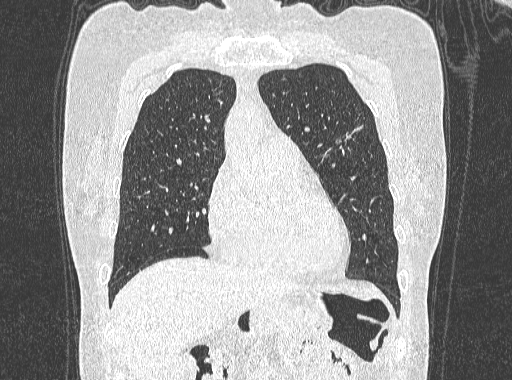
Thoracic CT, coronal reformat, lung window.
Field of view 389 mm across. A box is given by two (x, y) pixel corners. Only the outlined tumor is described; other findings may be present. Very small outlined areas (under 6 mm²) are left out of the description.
Findings: This plane shows a nodule in the mid left lung, surrounded by aerated lung, about 1.4 x 1.0 cm. Location on the image: (335, 132)-(351, 146).
Conclusion: Suspicious for primary lung cancer.